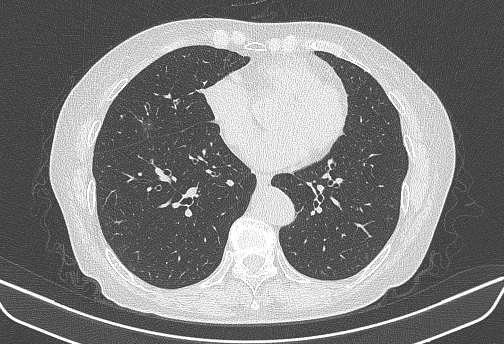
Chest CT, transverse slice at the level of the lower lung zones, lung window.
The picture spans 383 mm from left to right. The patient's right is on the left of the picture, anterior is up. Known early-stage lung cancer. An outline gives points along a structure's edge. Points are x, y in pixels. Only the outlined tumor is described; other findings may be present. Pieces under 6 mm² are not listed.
FINDINGS: There is a nodule in the lower right lung, surrounded by aerated lung, measuring about 15 by 9 mm on this slice. Its edge follows 144,119 147,120 150,119 152,121 152,126 148,130 147,133 148,135 147,138 146,137 147,133 142,130 143,126 142,121.
Conclusion: This is the known early-stage lung cancer.